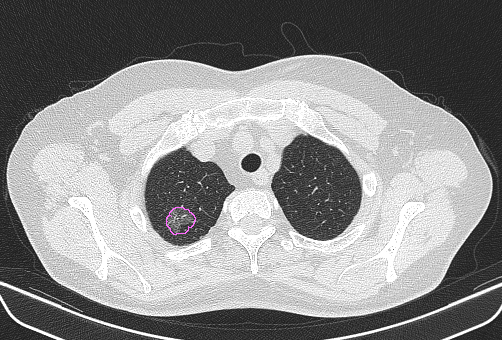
Thoracic CT, transverse slice at the level of the upper lung zones, lung window.
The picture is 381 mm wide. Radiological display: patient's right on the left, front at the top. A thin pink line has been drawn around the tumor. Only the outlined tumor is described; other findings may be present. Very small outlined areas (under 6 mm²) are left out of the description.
FINDINGS: There is a nodule within the upper right lung, with aerated lung around it, posteriorly, measuring about 2.2 x 2.0 cm on this slice.
Conclusion: Suspicious for primary lung cancer.